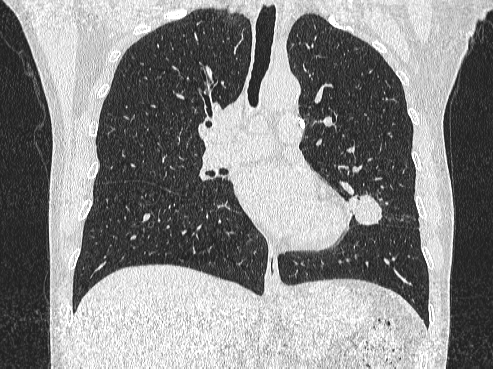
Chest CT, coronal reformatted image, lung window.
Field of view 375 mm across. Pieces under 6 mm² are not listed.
FINDINGS: Solid nodule within the left lung, about 3.2 x 2.4 cm in this plane.
IMPRESSION: Concerning for primary lung cancer.